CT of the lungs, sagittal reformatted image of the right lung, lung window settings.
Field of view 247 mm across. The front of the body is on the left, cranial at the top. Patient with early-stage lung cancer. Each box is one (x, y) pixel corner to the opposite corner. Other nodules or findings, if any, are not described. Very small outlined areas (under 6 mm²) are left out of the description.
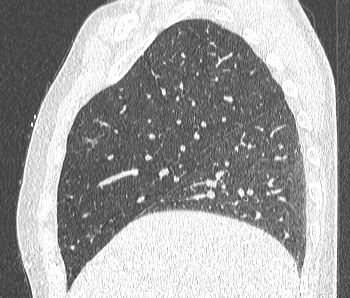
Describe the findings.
A nodule is seen within the mid right lung, with aerated lung around it, anteriorly; it measures about 12 by 10 mm here. In keeping with the known early-stage lung cancer.
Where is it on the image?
It lies within (84, 135) to (97, 148).